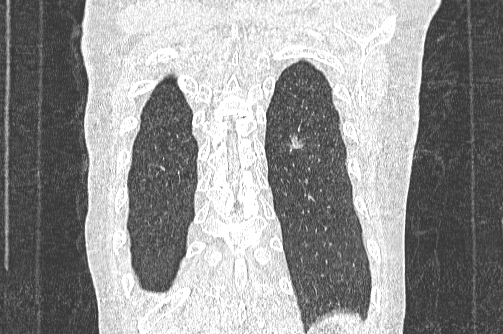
Chest CT, coronal reformatted image, lung window settings.
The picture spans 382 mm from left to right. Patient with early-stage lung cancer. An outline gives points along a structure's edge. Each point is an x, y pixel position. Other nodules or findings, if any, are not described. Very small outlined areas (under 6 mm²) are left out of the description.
Nodule in the mid left lung, surrounded by aerated lung, about 14 by 13 mm in this plane. Outline: (291, 134) (300, 134) (304, 138) (304, 144) (299, 150) (293, 150) (291, 148). In keeping with the known early-stage lung cancer.